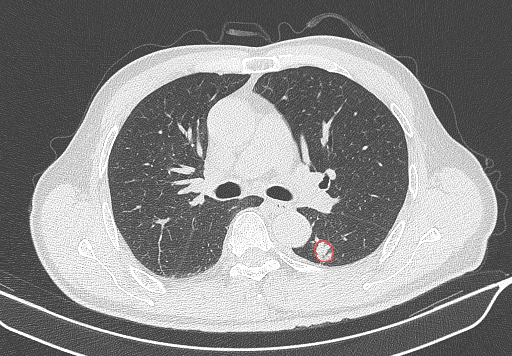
Thoracic CT, axial slice, lung window settings.
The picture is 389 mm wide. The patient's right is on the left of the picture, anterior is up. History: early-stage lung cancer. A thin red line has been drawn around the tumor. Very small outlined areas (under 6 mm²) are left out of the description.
- Findings: This slice shows a solid nodule within the mid left lung, with aerated lung around it, toward the back, about 1.6 x 1.4 cm.
- Impression: This is the known early-stage lung cancer.